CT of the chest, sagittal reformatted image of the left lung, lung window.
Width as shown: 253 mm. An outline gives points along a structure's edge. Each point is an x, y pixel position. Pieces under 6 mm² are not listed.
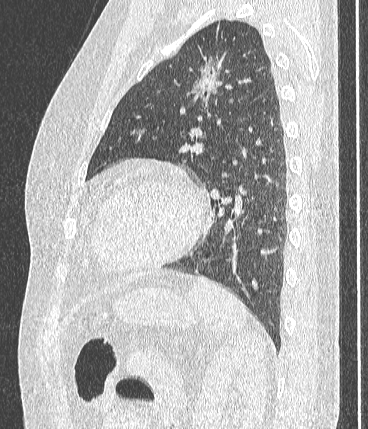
Description: There is a mass in the upper left lung, surrounded by aerated lung, measuring about 35 x 21 mm on this plane. Its outline runs through 206,57 212,58 214,61 223,61 223,83 222,86 217,88 212,94 210,94 209,92 202,102 195,102 193,99 193,95 189,94 187,91 187,87 189,84 193,84 197,80 197,77 201,75 201,64 204,62.
Impression: Concerning for primary lung cancer.